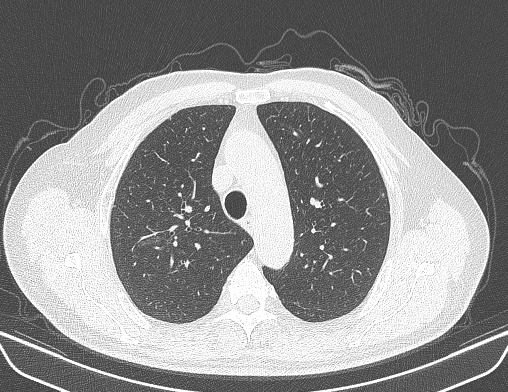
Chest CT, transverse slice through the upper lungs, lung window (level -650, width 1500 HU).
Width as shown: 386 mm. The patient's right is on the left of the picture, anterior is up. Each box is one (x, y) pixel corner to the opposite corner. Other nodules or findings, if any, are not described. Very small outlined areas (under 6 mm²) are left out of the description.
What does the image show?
Lesion within the upper right lung, with aerated lung around it, about 3.0 x 2.1 cm in this plane. The tumor is larger on the slices above.
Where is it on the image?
Location on the image: (140, 229) to (176, 250).